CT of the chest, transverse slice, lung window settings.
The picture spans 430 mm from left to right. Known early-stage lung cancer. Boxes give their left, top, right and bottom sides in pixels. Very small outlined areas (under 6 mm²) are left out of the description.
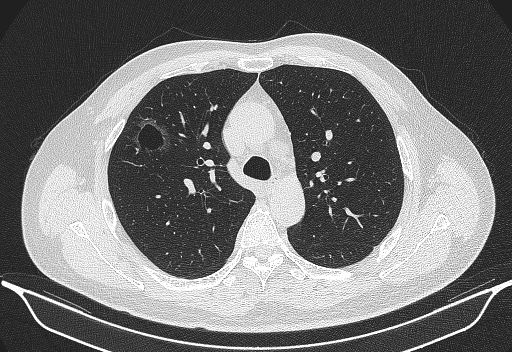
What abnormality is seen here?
A mass is seen in the right lung, surrounded by aerated lung; it measures about 3.3 x 2.8 cm here. In keeping with the known early-stage lung cancer.
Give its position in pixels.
It lies within left=134, top=117, right=169, bottom=150.